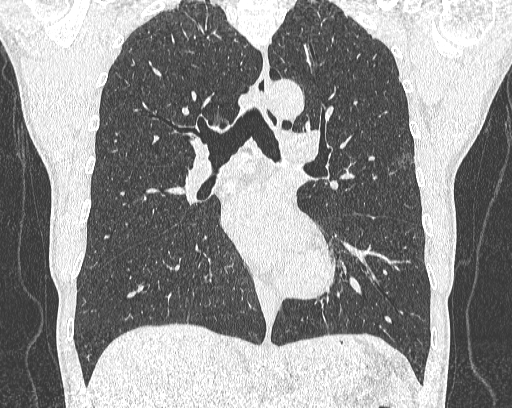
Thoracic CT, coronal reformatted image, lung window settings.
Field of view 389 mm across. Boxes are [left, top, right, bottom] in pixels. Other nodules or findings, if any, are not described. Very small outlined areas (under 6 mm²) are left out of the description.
This plane shows a nodule in the mid left lung, about 13 x 12 mm. Position: [399, 153, 414, 166]. Suspicious for primary lung cancer.